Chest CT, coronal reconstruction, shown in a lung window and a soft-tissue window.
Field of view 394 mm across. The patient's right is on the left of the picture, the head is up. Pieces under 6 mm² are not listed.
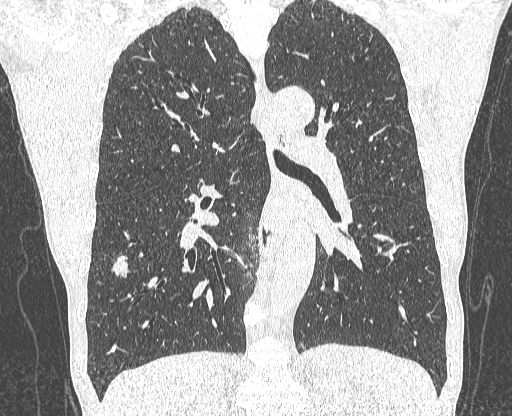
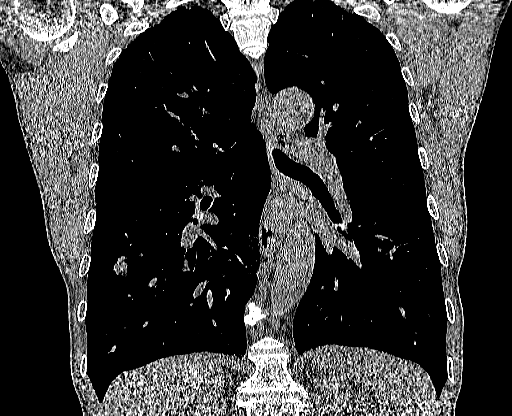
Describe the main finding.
Lesion within the lower right lung, with aerated lung around it, about 2.0 x 1.7 cm in this plane. Primary lung cancer should be considered.